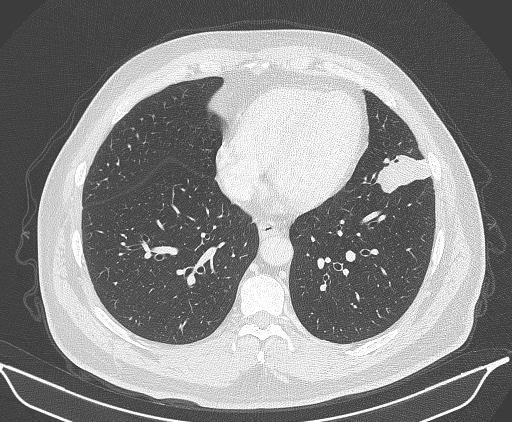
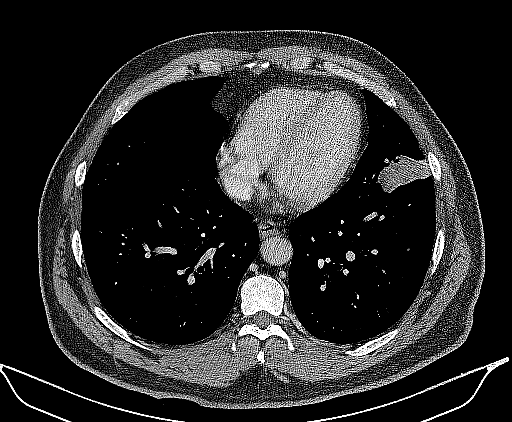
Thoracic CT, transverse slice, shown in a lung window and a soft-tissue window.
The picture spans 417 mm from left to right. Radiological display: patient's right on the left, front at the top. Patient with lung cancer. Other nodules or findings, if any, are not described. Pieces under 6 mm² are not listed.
Solid mass within the lower left lung, about 4.7 x 3.2 cm in this plane. It has a median CT number of about 25 HU. In keeping with the known lung cancer.